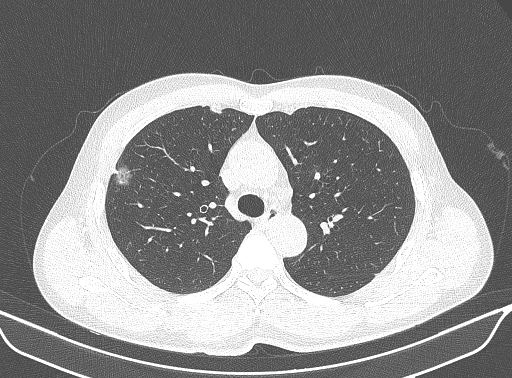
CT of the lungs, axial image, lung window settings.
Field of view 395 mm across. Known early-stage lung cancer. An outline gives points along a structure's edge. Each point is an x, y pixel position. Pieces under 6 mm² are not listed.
This slice shows a nodule in the right lung, about 1.9 x 1.4 cm. Outline: (125, 164) (131, 173) (130, 178) (131, 183) (126, 188) (116, 183) (117, 179) (114, 173) (117, 166). This is the known early-stage lung cancer.